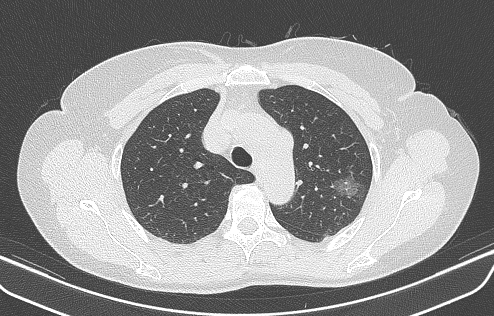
CT of the lungs, transverse slice, lung window.
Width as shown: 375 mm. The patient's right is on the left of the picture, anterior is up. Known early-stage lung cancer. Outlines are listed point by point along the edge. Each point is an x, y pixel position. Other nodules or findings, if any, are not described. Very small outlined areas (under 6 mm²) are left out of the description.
FINDINGS: This slice shows a nodule in the upper left lung, surrounded by aerated lung, about 2.0 x 1.8 cm. Its outline runs through (345, 175) (348, 177) (350, 176) (356, 180) (358, 183) (357, 193) (351, 197) (344, 197) (340, 194) (337, 197) (335, 195) (336, 191) (333, 185).
IMPRESSION: This is the known early-stage lung cancer.